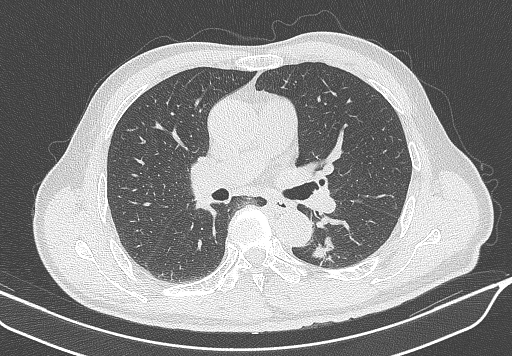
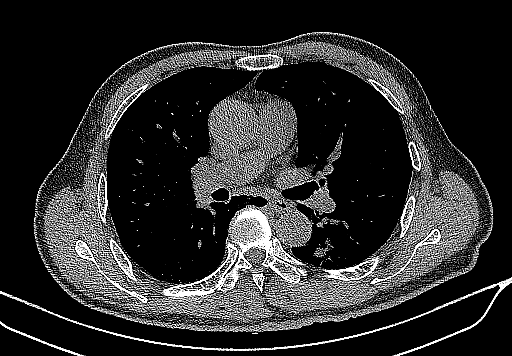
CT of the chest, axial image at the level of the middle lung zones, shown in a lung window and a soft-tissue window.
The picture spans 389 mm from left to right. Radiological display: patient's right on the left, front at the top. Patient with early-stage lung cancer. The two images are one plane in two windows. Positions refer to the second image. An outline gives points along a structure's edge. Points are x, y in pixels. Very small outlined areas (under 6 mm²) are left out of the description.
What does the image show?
This slice shows a solid nodule in the mid left lung, surrounded by aerated lung, posteriorly, about 18 by 16 mm. In keeping with the known early-stage lung cancer.
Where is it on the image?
Its edge follows 327,240 330,240 332,242 331,245 333,249 328,253 330,255 328,259 325,257 323,259 320,259 314,255 313,252 315,249 313,245 319,242 324,243.